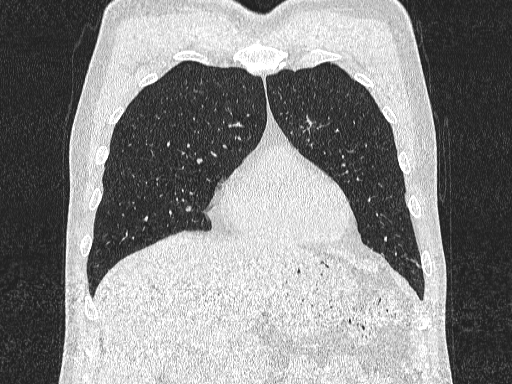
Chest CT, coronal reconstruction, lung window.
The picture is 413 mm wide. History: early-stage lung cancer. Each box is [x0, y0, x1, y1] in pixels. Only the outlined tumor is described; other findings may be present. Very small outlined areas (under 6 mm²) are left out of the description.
- Findings: A nodule is seen in the left lung, surrounded by aerated lung; it measures about 9 x 6 mm here.
- Position: It lies within [305, 119, 315, 124].
- Impression: This is the known early-stage lung cancer.